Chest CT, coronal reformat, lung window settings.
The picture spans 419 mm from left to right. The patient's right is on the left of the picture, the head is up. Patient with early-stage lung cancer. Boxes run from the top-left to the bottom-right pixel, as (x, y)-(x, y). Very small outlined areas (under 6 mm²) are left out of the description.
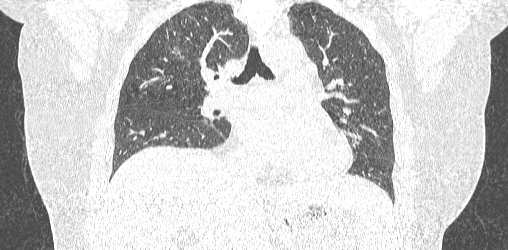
FINDINGS: There is a nodule in the upper right lung, surrounded by aerated lung, measuring about 20 by 14 mm on this plane. It lies within (167, 41)-(184, 62).
IMPRESSION: In keeping with the known early-stage lung cancer.